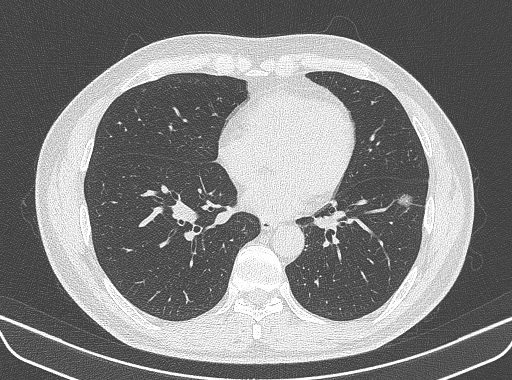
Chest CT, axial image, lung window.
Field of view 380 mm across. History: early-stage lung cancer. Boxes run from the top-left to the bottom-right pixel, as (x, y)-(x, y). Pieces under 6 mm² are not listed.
{"findings": "There is a nodule in the left lung, surrounded by aerated lung, measuring about 14 by 12 mm on this slice.", "position": "It lies within (396, 194)-(413, 208).", "impression": "This is the known early-stage lung cancer."}